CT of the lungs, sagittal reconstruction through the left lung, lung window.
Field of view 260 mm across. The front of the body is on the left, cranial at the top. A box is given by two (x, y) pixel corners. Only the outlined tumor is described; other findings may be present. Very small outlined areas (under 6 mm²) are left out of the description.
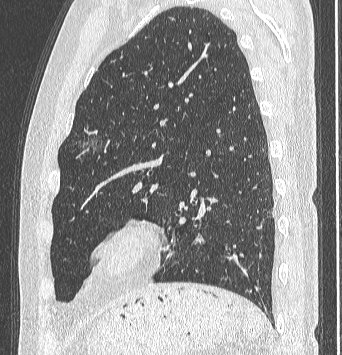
Findings: Pure ground-glass nodule in the mid left lung, surrounded by aerated lung, anteriorly, about 21 by 17 mm in this plane. Its bounding box is (78, 133)-(104, 154).
Impression: Primary lung cancer should be considered.